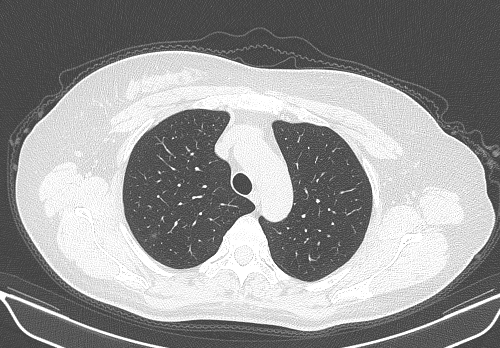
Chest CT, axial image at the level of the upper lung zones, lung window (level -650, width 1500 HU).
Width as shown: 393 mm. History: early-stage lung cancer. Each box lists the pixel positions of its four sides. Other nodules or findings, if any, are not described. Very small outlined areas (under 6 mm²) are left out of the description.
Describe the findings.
There is a nodule in the upper right lung, surrounded by aerated lung, toward the back, measuring about 11 x 6 mm on this slice. This is the known early-stage lung cancer.
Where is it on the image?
It lies within left=145, top=232, right=157, bottom=240.